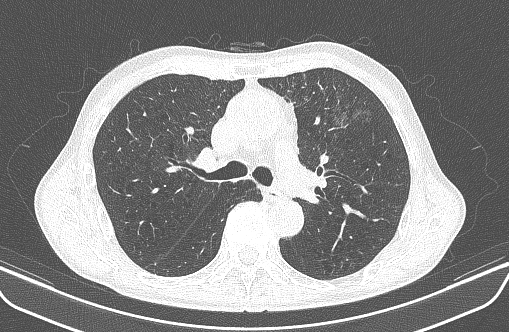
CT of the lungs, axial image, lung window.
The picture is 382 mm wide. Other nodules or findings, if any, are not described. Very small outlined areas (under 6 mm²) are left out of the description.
FINDINGS: This slice shows a lesion in the left lung, surrounded by aerated lung, toward the front, about 2.1 x 1.2 cm. The tumor is larger on the slices above.